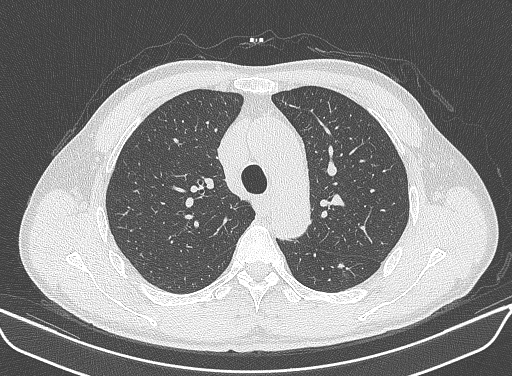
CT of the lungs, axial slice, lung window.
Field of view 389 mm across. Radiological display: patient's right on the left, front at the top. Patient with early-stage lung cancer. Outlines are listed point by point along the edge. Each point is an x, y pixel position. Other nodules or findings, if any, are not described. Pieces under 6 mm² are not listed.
On this image: Nodule in the left lung, surrounded by aerated lung, toward the back, about 15 by 10 mm in this plane. Its edge follows (342, 263) (345, 264) (346, 266) (347, 265) (350, 266) (351, 268) (347, 276) (343, 273) (341, 269) (336, 270) (332, 269) (333, 265).
IMPRESSION: This is the known early-stage lung cancer.